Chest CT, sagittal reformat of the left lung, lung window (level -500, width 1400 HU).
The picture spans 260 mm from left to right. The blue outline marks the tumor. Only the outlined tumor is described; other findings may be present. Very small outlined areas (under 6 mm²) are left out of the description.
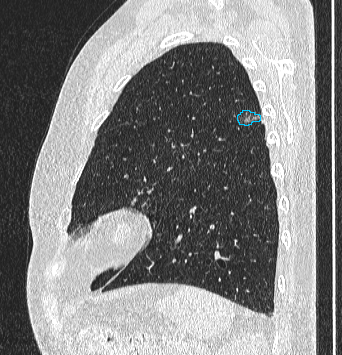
Findings: Nodule in the left lung, surrounded by aerated lung, toward the back, about 1.7 x 1.1 cm in this plane.
Conclusion: Concerning for primary lung cancer.